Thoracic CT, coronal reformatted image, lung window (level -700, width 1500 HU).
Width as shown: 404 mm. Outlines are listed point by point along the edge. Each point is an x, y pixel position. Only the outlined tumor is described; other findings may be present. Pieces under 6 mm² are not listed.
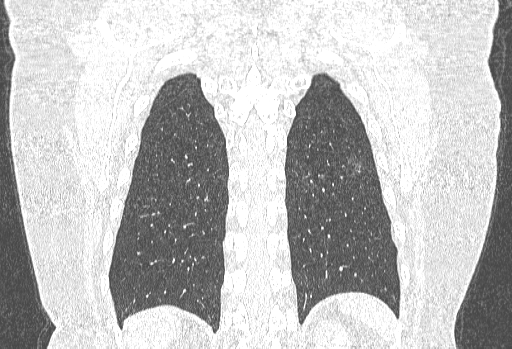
{"findings": "A ground-glass nodule is seen within the mid left lung, with aerated lung around it; it measures about 18 by 16 mm here.", "position": "349,157 352,157 353,160 354,157 357,157 358,162 360,160 363,161 364,171 362,174 359,174 357,176 350,175 351,165 348,164.", "impression": "Concerning for primary lung cancer."}